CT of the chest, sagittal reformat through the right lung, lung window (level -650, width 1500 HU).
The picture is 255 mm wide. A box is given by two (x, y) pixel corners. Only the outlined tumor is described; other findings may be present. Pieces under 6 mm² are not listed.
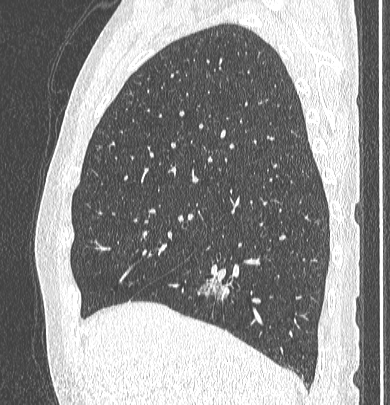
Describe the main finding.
This plane shows a nodule in the lower right lung, surrounded by aerated lung, about 2.2 x 2.0 cm. Primary lung cancer should be considered.
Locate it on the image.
It lies within (199, 274)-(228, 302).